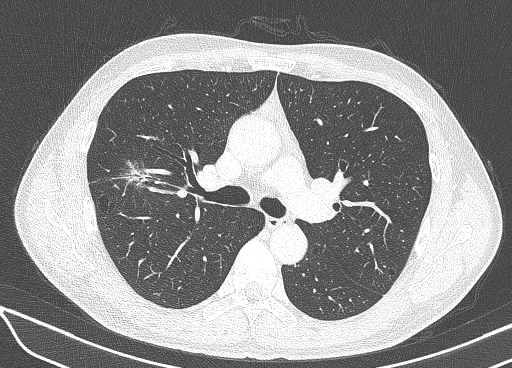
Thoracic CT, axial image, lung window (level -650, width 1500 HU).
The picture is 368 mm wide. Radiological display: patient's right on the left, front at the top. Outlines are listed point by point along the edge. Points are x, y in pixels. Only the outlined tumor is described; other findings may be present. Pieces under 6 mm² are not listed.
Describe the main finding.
Nodule within the right lung, with aerated lung around it, about 24 by 20 mm in this plane. Concerning for primary lung cancer.
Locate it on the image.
Its edge follows (130, 159) (135, 160) (140, 166) (143, 163) (151, 170) (152, 182) (150, 180) (148, 182) (149, 183) (148, 185) (143, 188) (137, 189) (127, 184) (122, 179) (121, 175) (124, 175) (126, 173) (124, 170) (126, 165) (125, 164).